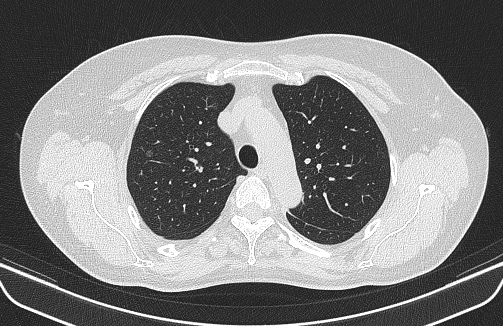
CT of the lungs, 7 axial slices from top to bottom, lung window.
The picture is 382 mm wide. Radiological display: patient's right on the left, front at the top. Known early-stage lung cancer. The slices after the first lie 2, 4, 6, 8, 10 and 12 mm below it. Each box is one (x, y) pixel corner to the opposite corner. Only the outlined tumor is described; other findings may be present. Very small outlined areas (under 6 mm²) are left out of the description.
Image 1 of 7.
A nodule is seen in the upper right lung, surrounded by aerated lung; it measures about 9 by 6 mm here. The tumor is larger on the slices below. Its bounding box is (144, 150) to (155, 157).
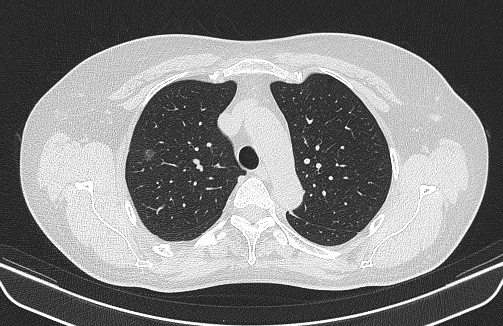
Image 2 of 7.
The nodule measures about 12 x 9 mm here. This slice lies near the upper end of the tumor. Its bounding box is (142, 149) to (156, 160).
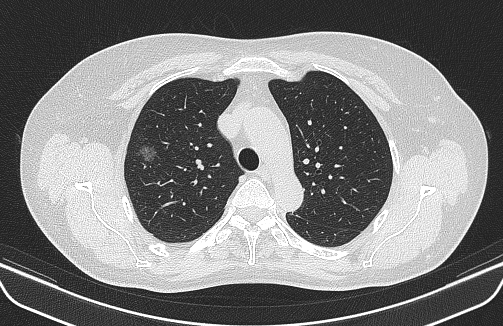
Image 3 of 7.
It measures about 18 by 15 mm on this slice.
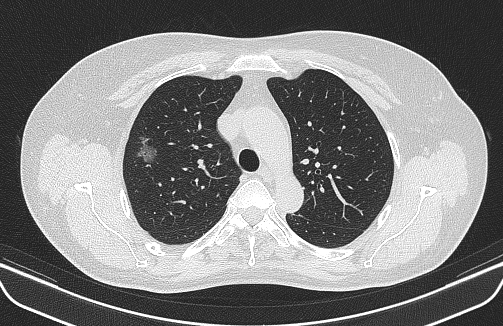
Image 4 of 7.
This slice shows a nodule within the right lung, with aerated lung around it, about 19 x 16 mm.
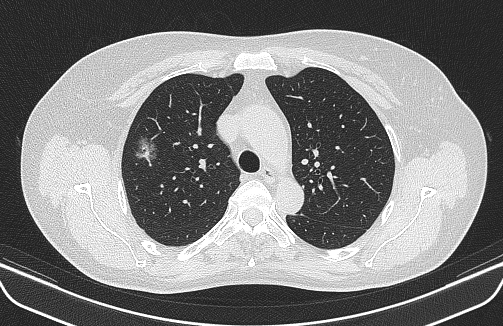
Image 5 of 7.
It measures about 20 by 16 mm on this slice.
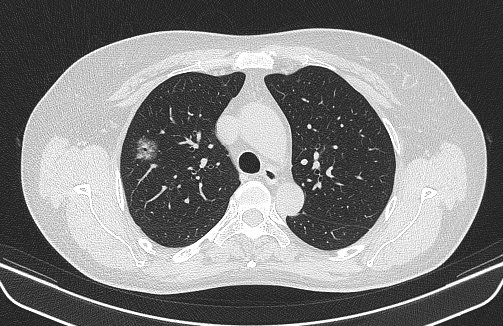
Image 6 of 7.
The nodule measures about 20 by 18 mm here.
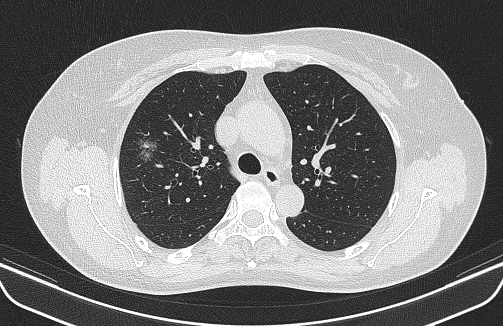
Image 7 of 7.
It measures about 20 x 18 mm on this slice.
Summary: The nodule measures 2.0 x 1.8 cm at its widest and spans 15 mm craniocaudally. This is the known early-stage lung cancer.